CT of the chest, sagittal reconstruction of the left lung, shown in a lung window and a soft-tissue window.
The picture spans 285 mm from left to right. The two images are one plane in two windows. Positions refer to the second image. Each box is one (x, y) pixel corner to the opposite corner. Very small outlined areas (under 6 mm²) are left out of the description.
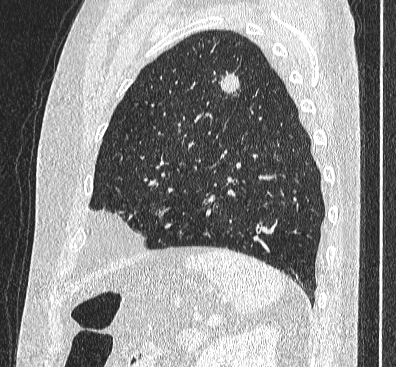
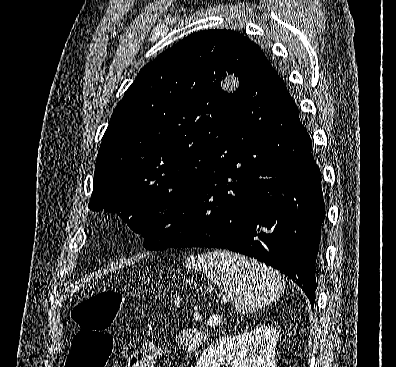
Findings: A solid nodule is seen in the left lung, surrounded by aerated lung; it measures about 18 by 15 mm here. Its bounding box is (220, 71) to (239, 95).
Impression: Concerning for primary lung cancer.